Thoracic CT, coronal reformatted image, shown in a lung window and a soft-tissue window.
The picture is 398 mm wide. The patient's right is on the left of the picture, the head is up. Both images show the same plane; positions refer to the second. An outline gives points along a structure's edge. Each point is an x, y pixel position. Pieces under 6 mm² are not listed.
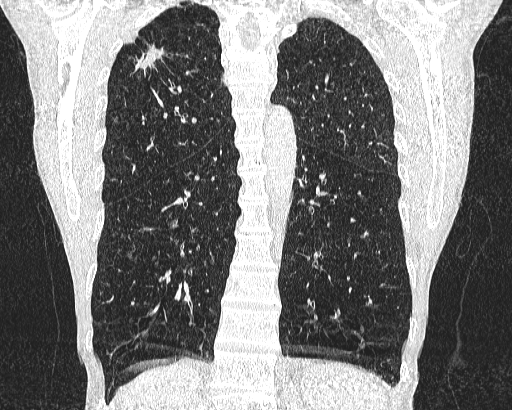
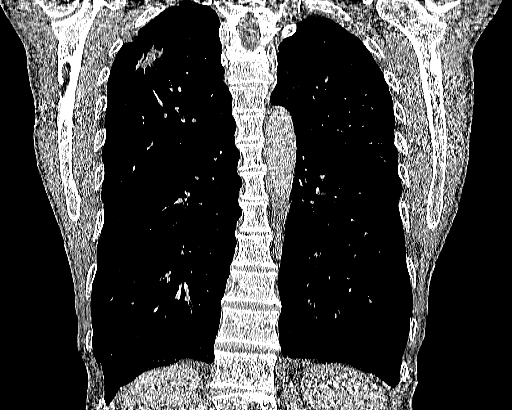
FINDINGS: Solid nodule within the upper right lung, with aerated lung around it, about 26 x 20 mm in this plane. Outline: 151,44 155,48 162,48 164,51 164,54 161,59 157,58 155,59 155,62 157,64 156,68 152,68 150,66 144,68 142,71 141,65 137,67 135,66 136,54 144,54 145,51 147,50 147,45.
Conclusion: Primary lung cancer should be considered.